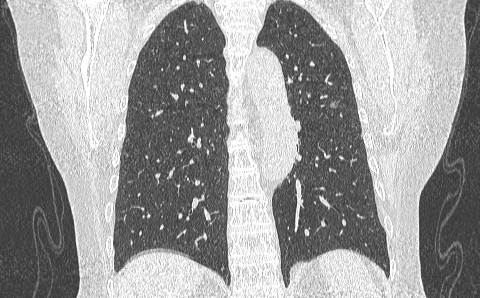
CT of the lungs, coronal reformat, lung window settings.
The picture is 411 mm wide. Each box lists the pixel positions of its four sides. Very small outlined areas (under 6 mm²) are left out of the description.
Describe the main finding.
There is a nodule in the left lung, surrounded by aerated lung, measuring about 7 by 6 mm on this plane. This plane passes near the tumor's edge.
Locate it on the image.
Its bounding box is left=329, top=102, right=335, bottom=108.